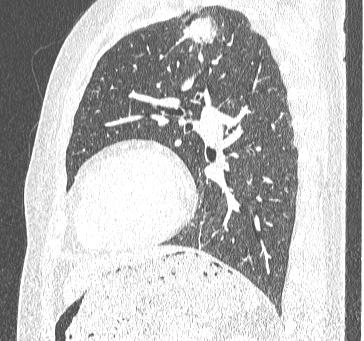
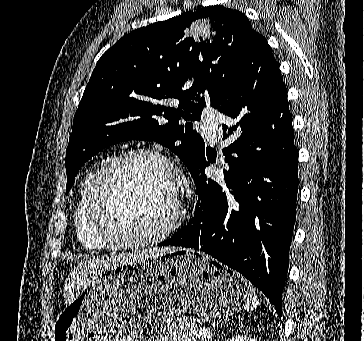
CT of the lungs, sagittal reformat through the left lung, shown in a lung window and a soft-tissue window.
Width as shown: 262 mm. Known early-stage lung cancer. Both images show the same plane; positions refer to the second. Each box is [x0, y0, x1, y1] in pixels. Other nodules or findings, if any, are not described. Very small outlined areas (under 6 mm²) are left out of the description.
{"findings": "A solid lesion is seen in the upper left lung, surrounded by aerated lung; it measures about 2.8 x 2.4 cm here.", "position": "[184, 13, 217, 45].", "impression": "This is the known early-stage lung cancer."}